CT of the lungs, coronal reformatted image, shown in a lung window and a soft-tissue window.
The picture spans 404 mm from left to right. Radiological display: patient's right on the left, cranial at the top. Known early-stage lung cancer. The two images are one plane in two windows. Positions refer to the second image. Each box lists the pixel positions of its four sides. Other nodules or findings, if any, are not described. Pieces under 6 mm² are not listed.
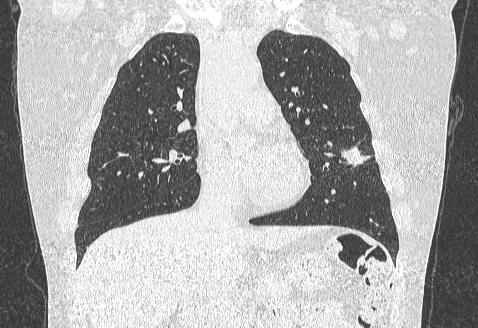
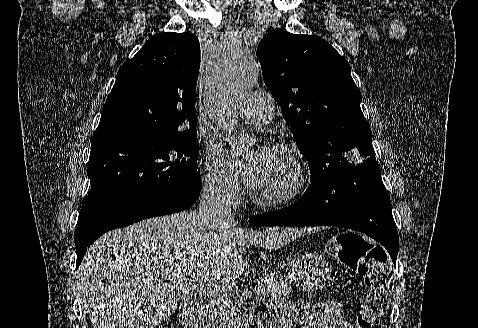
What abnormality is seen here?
A solid nodule is seen within the mid left lung, with aerated lung around it; it measures about 22 x 19 mm here. In keeping with the known early-stage lung cancer.
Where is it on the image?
Its bounding box is left=341, top=145, right=365, bottom=167.